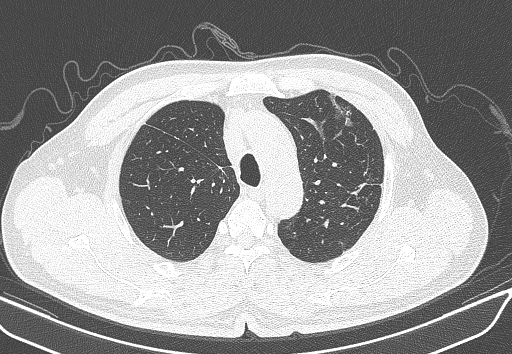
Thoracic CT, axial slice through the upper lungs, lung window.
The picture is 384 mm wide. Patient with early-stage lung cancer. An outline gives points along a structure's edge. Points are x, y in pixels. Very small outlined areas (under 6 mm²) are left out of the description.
A nodule is seen in the upper left lung, surrounded by aerated lung, anteriorly; it measures about 22 by 14 mm here. Outline: (335, 107) (349, 107) (351, 109) (350, 111) (354, 115) (353, 121) (354, 122) (356, 121) (358, 124) (354, 127) (344, 125) (336, 117) (336, 113) (334, 111). This is the known early-stage lung cancer.